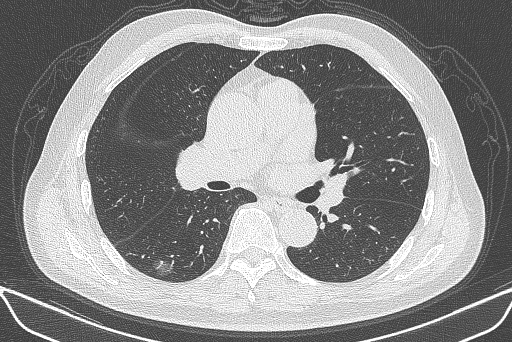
CT of the lungs, axial slice at the level of the middle lung zones, lung window.
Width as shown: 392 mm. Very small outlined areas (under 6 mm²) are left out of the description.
Findings: A nodule is seen in the mid right lung, surrounded by aerated lung, posteriorly; it measures about 1.7 x 1.4 cm here.
Impression: Concerning for primary lung cancer.